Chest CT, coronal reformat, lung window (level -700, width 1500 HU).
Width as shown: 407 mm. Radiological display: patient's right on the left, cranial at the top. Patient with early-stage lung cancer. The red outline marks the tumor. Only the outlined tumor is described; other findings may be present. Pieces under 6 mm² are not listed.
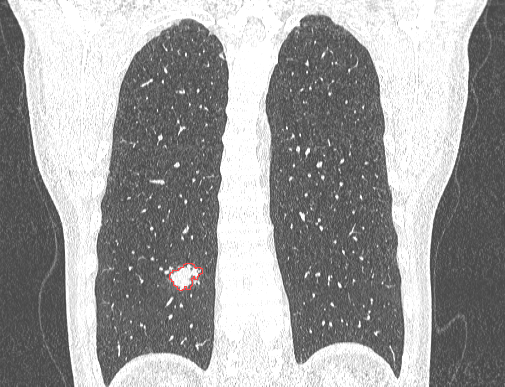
FINDINGS: This plane shows a solid lesion in the lower right lung, surrounded by aerated lung, about 2.7 x 2.0 cm.
Summary: In keeping with the known early-stage lung cancer.